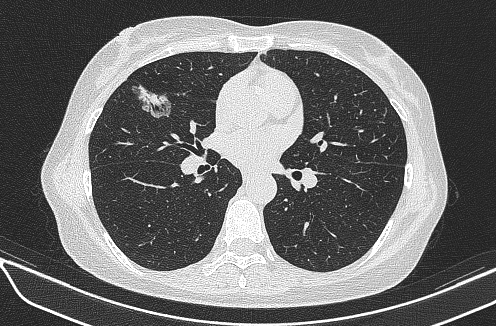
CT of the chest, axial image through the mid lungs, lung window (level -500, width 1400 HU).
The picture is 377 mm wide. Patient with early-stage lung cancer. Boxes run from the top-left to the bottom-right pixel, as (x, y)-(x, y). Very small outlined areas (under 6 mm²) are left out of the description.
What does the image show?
There is a mass in the mid right lung, surrounded by aerated lung, toward the front, measuring about 3.6 x 2.4 cm on this slice. This is the known early-stage lung cancer.
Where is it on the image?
Location on the image: (130, 84)-(173, 119).